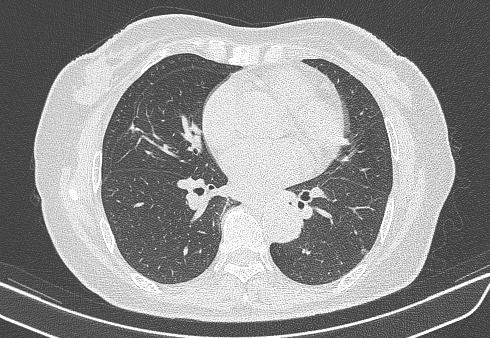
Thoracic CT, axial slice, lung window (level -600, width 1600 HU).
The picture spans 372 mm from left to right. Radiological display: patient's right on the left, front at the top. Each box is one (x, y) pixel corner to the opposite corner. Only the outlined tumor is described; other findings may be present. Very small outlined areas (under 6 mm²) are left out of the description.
A nodule is seen in the right lung, surrounded by aerated lung; it measures about 9 x 6 mm here. The tumor is larger on the slices below. It lies within (129, 125) to (138, 132).